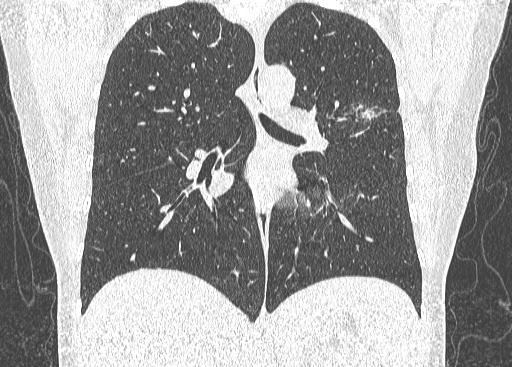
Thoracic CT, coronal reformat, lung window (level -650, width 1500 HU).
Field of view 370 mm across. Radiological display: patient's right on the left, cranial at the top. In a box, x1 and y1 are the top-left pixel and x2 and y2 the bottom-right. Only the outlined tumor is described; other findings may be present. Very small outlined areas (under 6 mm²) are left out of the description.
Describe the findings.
This plane shows a nodule in the left lung, surrounded by aerated lung, about 1.8 x 1.2 cm. Suspicious for primary lung cancer.
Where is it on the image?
It lies within x1=355 y1=102 x2=377 y2=119.